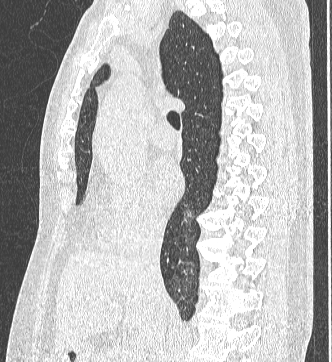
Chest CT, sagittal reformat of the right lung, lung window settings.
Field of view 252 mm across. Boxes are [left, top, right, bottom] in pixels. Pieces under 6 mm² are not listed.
- Findings: This plane shows a nodule in the lower right lung, about 16 by 12 mm.
- Position: It lies within [182, 205, 197, 225].
- Impression: Concerning for primary lung cancer.